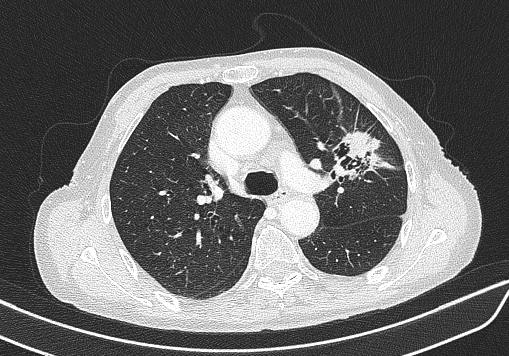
Chest CT, axial slice at the level of the middle lung zones, lung window.
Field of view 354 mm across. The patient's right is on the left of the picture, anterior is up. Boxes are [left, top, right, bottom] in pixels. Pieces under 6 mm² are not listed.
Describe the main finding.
Mass within the mid left lung, with aerated lung around it, about 4.0 x 3.4 cm in this plane. Concerning for primary lung cancer.
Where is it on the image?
Location on the image: [334, 130, 380, 179].